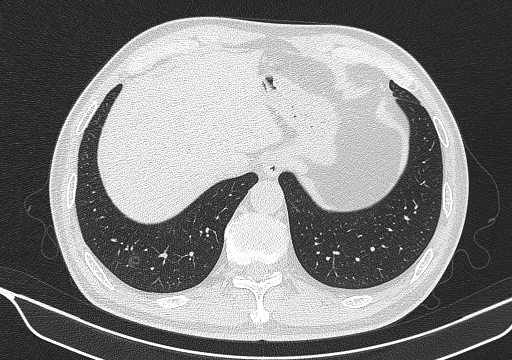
CT of the chest, transverse slice through the lower lungs, lung window settings.
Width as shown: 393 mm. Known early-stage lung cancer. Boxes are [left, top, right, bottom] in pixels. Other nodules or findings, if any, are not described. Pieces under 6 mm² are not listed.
A ground-glass nodule is seen in the lower right lung, surrounded by aerated lung, posteriorly; it measures about 1.1 x 1.0 cm here. Its bounding box is [128, 255, 140, 267]. In keeping with the known early-stage lung cancer.